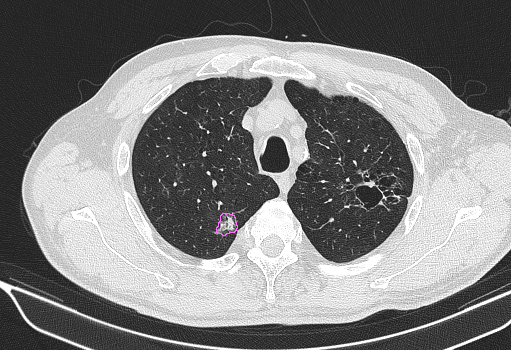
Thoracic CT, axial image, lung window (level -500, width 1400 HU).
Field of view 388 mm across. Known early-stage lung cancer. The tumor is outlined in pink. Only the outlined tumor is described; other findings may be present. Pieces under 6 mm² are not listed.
There is a nodule within the upper right lung, toward the back, measuring about 17 by 15 mm on this slice. This is the known early-stage lung cancer.